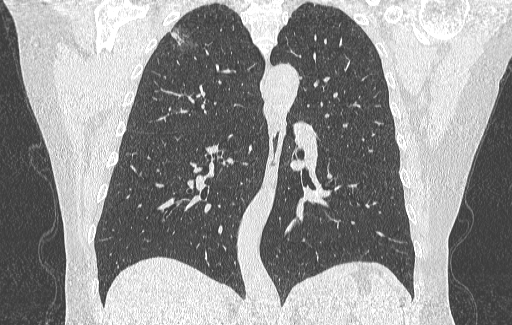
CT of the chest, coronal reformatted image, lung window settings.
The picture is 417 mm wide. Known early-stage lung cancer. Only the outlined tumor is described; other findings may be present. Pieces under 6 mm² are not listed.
Description: This plane shows a lesion within the upper right lung, about 2.8 x 2.0 cm.
Summary: This is the known early-stage lung cancer.